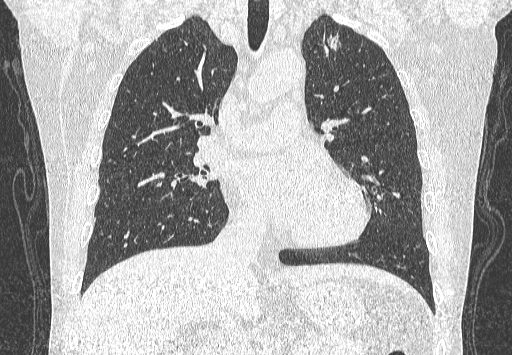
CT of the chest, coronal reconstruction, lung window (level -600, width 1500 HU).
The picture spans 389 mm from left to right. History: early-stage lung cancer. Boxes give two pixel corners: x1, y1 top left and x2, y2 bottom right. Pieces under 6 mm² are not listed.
Nodule within the upper left lung, with aerated lung around it, about 19 by 15 mm in this plane. Its bounding box is x1=325 y1=33 x2=340 y2=54. In keeping with the known early-stage lung cancer.